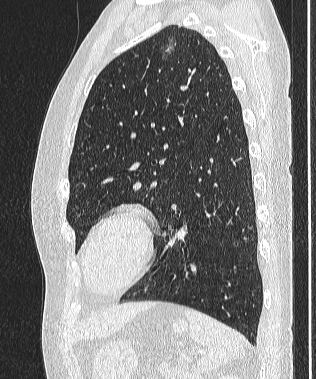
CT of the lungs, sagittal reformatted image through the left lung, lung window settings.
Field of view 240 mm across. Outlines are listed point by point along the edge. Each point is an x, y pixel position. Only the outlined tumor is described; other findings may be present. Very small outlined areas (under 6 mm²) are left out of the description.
Nodule in the upper left lung, surrounded by aerated lung, about 2.1 x 1.4 cm in this plane. Outline: (169, 37) (171, 38) (171, 42) (174, 43) (175, 48) (178, 50) (178, 53) (173, 55) (174, 58) (173, 62) (162, 62) (162, 46) (166, 46) (168, 44). Concerning for primary lung cancer.